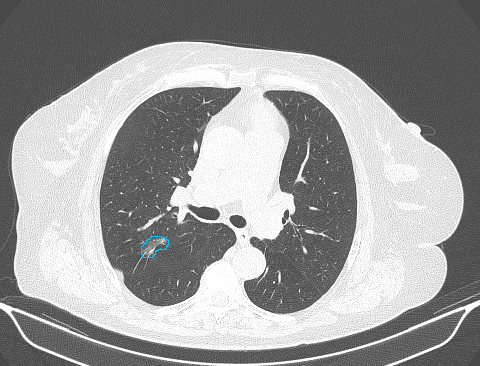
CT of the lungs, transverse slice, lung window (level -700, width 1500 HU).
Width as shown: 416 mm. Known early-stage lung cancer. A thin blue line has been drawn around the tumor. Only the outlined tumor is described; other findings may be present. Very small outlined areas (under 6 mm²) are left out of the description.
Findings: This slice shows a nodule within the right lung, with aerated lung around it, about 25 x 15 mm.
IMPRESSION: In keeping with the known early-stage lung cancer.